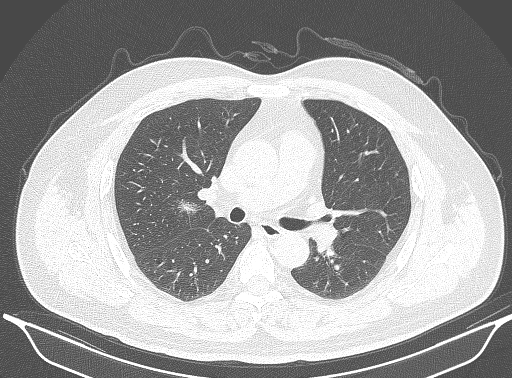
Thoracic CT, axial slice, lung window (level -700, width 1500 HU).
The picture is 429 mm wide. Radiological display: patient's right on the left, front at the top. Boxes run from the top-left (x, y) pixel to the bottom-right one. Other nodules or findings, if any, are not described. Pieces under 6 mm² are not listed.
On this image: This slice shows a nodule in the right lung, surrounded by aerated lung, about 22 by 15 mm. Position: (174, 200) to (199, 217).
IMPRESSION: Suspicious for primary lung cancer.